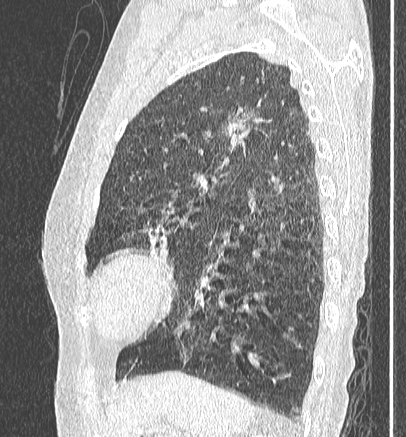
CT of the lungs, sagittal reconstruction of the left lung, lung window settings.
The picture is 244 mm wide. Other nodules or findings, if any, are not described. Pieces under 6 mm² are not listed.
On this image: This plane shows a mass in the left lung, surrounded by aerated lung, about 34 x 21 mm.
Conclusion: Concerning for primary lung cancer.